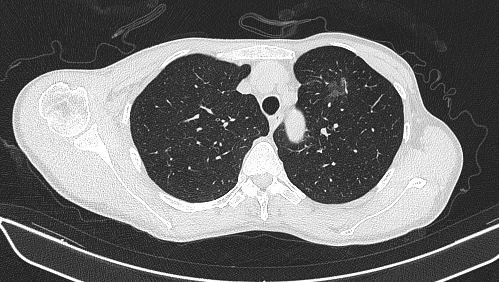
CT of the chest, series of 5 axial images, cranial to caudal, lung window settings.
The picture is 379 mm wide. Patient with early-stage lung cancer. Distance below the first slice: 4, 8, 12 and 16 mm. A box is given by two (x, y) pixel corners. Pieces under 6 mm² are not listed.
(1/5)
There is a nodule in the upper left lung, surrounded by aerated lung, toward the front, measuring about 2.1 x 1.8 cm on this slice.
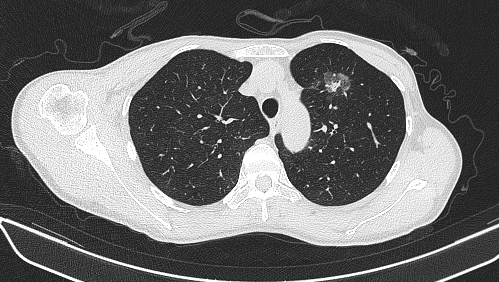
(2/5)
It measures about 2.9 x 2.0 cm on this slice.
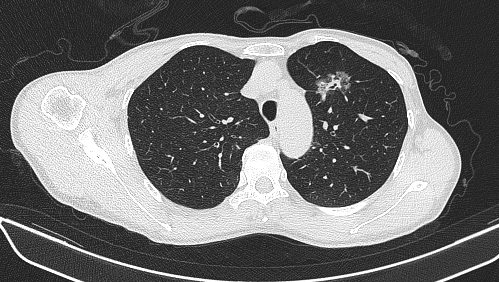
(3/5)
It measures about 2.7 x 1.9 cm on this slice.
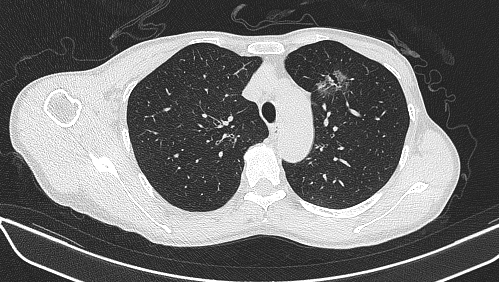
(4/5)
It measures about 26 x 17 mm on this slice.
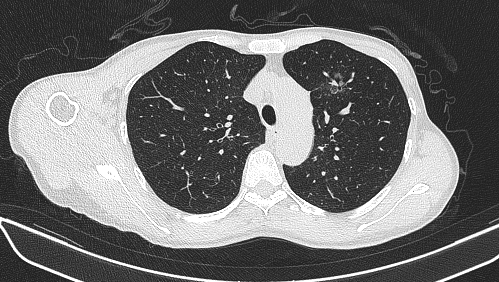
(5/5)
The outlined tumor is cut in two separate parts on this slice. The tumor lies within the left lung, with aerated lung around it, anteriorly. Part 1 measures about 12 by 8 mm. Part 2 measures about 5 by 5 mm. The tumor is larger on the slices above. Part 1. Its bounding box is (329, 71)-(339, 85). Part 2. Location on the image: (339, 79)-(344, 85).
IMPRESSION: Nodule measuring 2.9 x 2.0 cm on its widest slice and 22 mm from top to bottom, volume about 5.5 mL. In keeping with the known early-stage lung cancer.